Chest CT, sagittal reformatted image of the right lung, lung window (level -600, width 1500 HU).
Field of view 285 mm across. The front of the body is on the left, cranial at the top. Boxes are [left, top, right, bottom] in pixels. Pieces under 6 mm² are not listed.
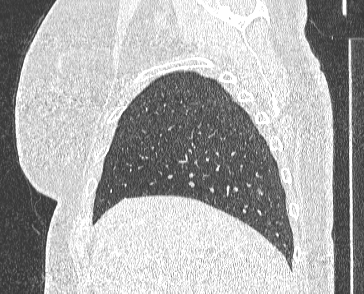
On this image: A nodule is seen in the lower right lung, surrounded by aerated lung, posteriorly; it measures about 11 by 8 mm here. Location on the image: [256, 186, 263, 199].
IMPRESSION: Primary lung cancer should be considered.